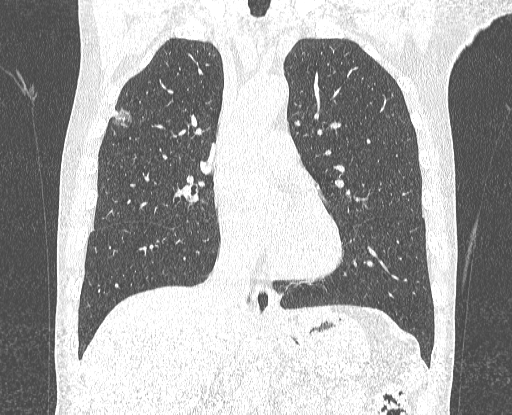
Thoracic CT, coronal reformatted image, lung window settings.
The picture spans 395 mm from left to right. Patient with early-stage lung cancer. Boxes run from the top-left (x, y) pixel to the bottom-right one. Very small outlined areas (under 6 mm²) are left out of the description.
On this image: This plane shows a nodule in the right lung, about 19 x 18 mm. Position: (111, 106) to (132, 126).
Conclusion: In keeping with the known early-stage lung cancer.